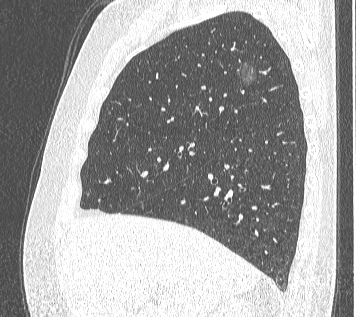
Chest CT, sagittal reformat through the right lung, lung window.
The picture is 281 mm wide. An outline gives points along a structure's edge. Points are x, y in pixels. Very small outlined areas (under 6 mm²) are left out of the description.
On this image: There is a nodule in the upper right lung, surrounded by aerated lung, toward the back, measuring about 2.0 x 1.5 cm on this plane. Outline: 241,62 251,62 254,67 255,76 251,80 249,85 244,85 240,80 240,77 237,74.
Impression: Concerning for primary lung cancer.